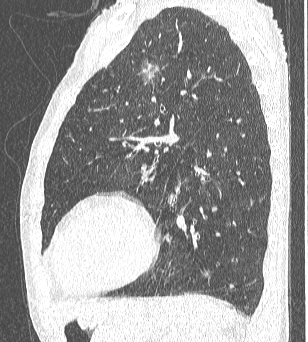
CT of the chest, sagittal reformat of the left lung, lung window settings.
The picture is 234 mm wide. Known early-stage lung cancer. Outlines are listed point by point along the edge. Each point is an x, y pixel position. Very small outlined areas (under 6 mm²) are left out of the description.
A nodule is seen in the upper left lung, surrounded by aerated lung; it measures about 20 x 15 mm here. Outline: 145,59 148,59 149,61 157,61 158,71 156,73 154,83 145,83 145,80 143,77. This is the known early-stage lung cancer.